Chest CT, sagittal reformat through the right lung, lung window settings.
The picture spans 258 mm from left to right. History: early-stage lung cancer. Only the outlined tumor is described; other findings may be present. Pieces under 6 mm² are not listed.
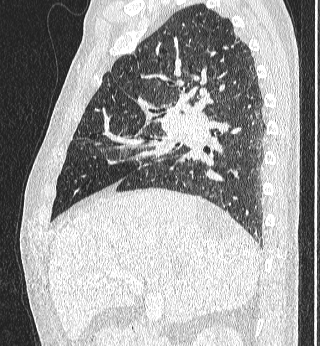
On this image: Nodule within the lower right lung, about 17 by 12 mm in this plane.
IMPRESSION: In keeping with the known early-stage lung cancer.